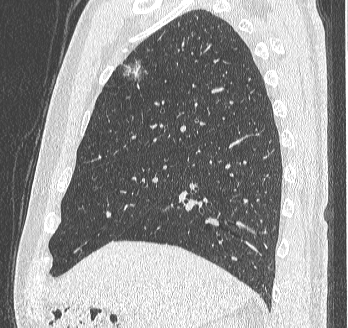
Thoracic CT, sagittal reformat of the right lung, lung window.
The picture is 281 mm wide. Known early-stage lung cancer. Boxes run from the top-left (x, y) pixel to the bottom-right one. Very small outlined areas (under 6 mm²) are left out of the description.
{"findings": "There is a nodule in the upper right lung, surrounded by aerated lung, toward the front, measuring about 2.0 x 1.8 cm on this plane.", "position": "Its bounding box is (124, 61) to (144, 82).", "impression": "In keeping with the known early-stage lung cancer."}